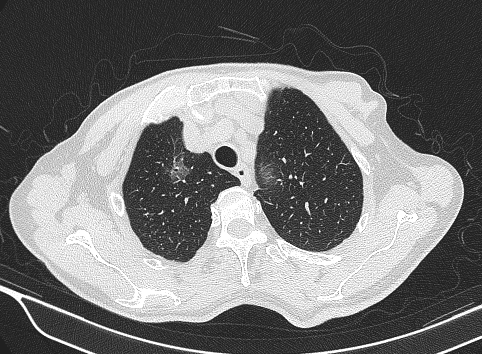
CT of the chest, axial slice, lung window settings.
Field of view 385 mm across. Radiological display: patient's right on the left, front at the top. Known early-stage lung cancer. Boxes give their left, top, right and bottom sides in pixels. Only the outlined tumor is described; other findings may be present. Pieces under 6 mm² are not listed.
Nodule within the upper right lung, with aerated lung around it, about 26 by 24 mm in this plane. Location on the image: left=163, top=155, right=191, bottom=186. This is the known early-stage lung cancer.